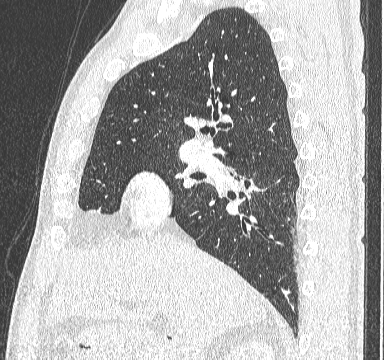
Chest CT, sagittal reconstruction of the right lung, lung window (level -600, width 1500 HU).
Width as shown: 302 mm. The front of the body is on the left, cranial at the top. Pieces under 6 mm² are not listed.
Findings: Lesion in the mid right lung, posteriorly, about 18 by 10 mm in this plane. Only the margin of the tumor lies in this plane.